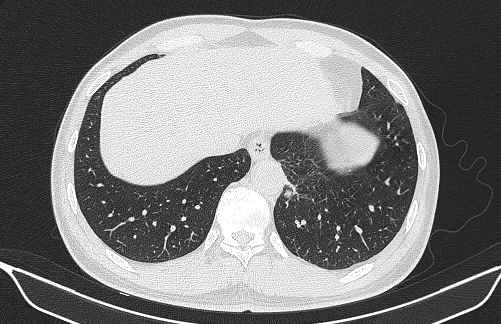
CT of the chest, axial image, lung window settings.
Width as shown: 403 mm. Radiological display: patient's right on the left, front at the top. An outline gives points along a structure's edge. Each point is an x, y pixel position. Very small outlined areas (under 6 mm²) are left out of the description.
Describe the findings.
This slice shows a nodule within the lower left lung, about 12 by 11 mm. Primary lung cancer should be considered.
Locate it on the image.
Its edge follows 292,186 292,189 295,191 296,194 292,196 290,200 287,197 285,198 283,195 285,193 286,188 289,189.